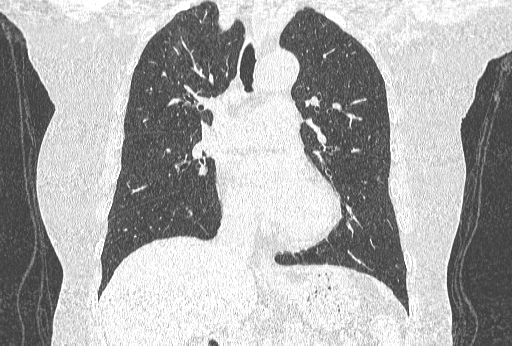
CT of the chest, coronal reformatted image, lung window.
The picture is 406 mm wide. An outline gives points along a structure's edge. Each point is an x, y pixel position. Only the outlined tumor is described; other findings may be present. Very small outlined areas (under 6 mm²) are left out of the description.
On this image: Two separate areas of tumor are outlined on this plane. The tumor lies in the upper right lung, surrounded by aerated lung. Part 1 measures about 24 by 14 mm. Part 2 measures about 7 by 5 mm. This plane passes near the tumor's edge. Part 1. Its edge follows 179,48 181,48 183,50 183,58 189,59 188,63 184,62 183,63 184,71 182,77 176,77 175,76 176,71 172,70 172,68 176,66 176,64 172,62 172,59 177,57 177,50. Part 2. Outline: 172,87 175,88 174,94 171,94 170,92.